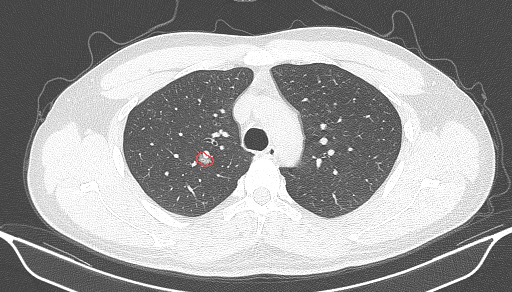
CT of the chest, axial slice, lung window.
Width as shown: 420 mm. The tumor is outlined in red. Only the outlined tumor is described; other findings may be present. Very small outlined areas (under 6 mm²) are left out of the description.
Findings: Nodule in the right lung, surrounded by aerated lung, about 13 by 10 mm in this plane.
IMPRESSION: Suspicious for primary lung cancer.